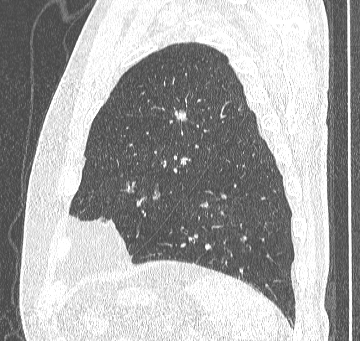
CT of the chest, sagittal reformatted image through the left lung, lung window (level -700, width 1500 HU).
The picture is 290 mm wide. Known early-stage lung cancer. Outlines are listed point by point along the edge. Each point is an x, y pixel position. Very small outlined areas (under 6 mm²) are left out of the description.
Findings: A solid nodule is seen within the mid left lung, with aerated lung around it; it measures about 1.2 x 1.2 cm here. Outline: 180,109 183,110 187,114 187,118 184,122 182,122 180,119 178,120 178,122 175,122 174,113 176,110 178,112.
Impression: In keeping with the known early-stage lung cancer.